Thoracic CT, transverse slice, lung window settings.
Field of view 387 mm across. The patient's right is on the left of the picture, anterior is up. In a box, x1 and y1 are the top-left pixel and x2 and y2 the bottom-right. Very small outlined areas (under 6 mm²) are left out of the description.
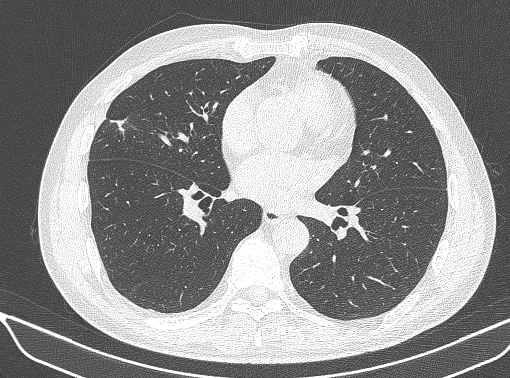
On this image: This slice shows a nodule in the right lung, surrounded by aerated lung, anteriorly, about 15 x 8 mm. It lies within x1=109 y1=116 x2=128 y2=126.
Conclusion: Primary lung cancer should be considered.